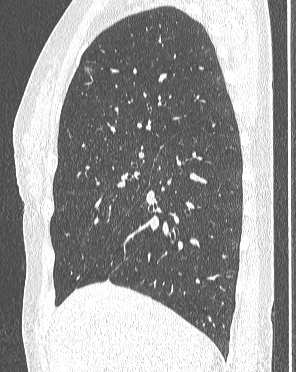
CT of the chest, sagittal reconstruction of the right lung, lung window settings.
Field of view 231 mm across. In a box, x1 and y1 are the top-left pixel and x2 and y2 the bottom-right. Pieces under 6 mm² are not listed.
FINDINGS: There is a nodule in the upper right lung, surrounded by aerated lung, anteriorly, measuring about 8 x 7 mm on this plane. Position: x1=85 y1=64 x2=92 y2=73.
IMPRESSION: Primary lung cancer should be considered.